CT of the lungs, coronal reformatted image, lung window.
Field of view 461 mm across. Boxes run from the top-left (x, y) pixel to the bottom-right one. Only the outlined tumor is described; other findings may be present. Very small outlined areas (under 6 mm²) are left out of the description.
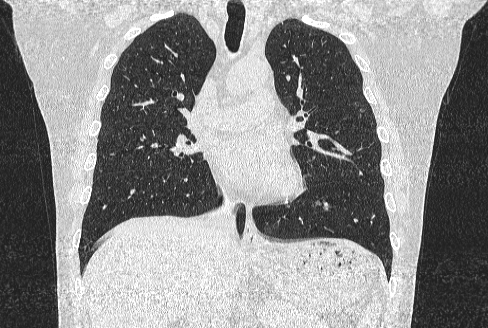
FINDINGS: A nodule is seen in the left lung, surrounded by aerated lung; it measures about 12 x 8 mm here. It lies within (359, 104) to (365, 115).
Summary: Concerning for primary lung cancer.